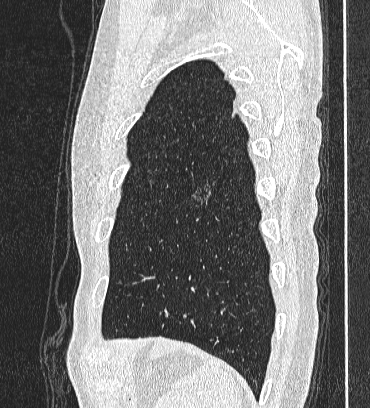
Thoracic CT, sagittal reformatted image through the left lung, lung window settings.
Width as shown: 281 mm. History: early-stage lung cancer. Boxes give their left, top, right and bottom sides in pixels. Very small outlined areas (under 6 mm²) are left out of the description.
Description: This plane shows a ground-glass nodule in the mid left lung, surrounded by aerated lung, about 14 x 13 mm. Its bounding box is left=194, top=190, right=210, bottom=202.
Impression: This is the known early-stage lung cancer.